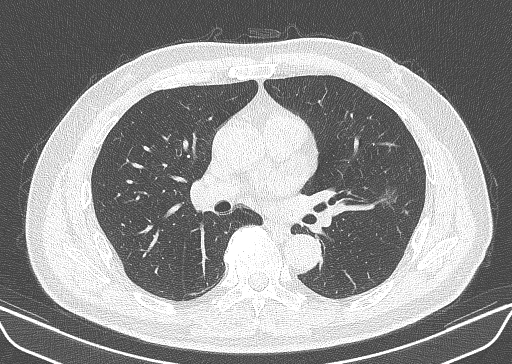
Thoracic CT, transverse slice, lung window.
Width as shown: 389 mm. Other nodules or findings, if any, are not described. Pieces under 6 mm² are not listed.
This slice shows a pure ground-glass nodule in the mid left lung, surrounded by aerated lung, about 1.5 x 1.4 cm. Primary lung cancer should be considered.